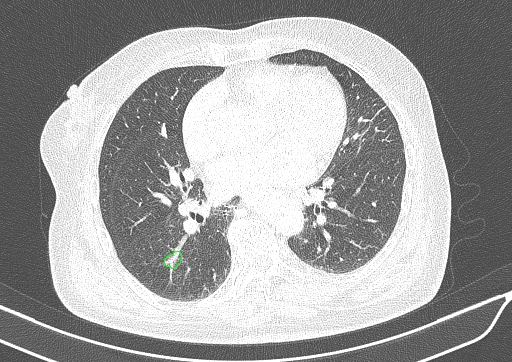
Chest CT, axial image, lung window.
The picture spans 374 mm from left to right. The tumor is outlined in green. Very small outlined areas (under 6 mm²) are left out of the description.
A nodule is seen within the lower right lung, with aerated lung around it, posteriorly; it measures about 13 by 9 mm here. Suspicious for primary lung cancer.